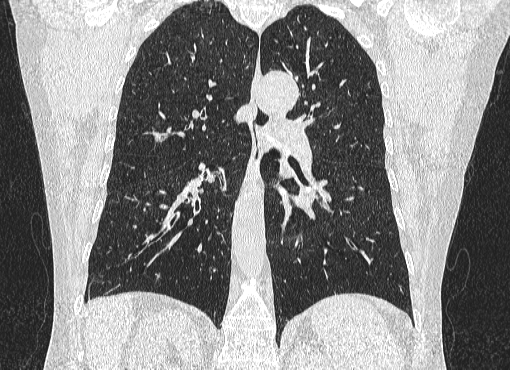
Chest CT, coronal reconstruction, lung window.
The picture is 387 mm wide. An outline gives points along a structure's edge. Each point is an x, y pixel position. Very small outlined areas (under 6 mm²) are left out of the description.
Nodule in the mid right lung, surrounded by aerated lung, about 10 x 10 mm in this plane. Its edge follows 155,132 164,133 166,136 165,139 162,142 157,142 155,140. Concerning for primary lung cancer.